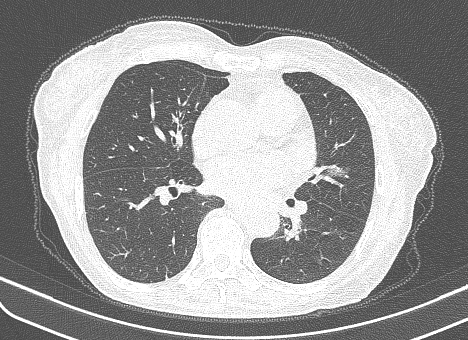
CT of the chest, axial slice, lung window (level -700, width 1500 HU).
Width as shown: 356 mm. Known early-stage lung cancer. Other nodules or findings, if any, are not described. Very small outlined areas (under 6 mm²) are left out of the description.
{"findings": "This slice shows a nodule within the mid left lung, about 23 by 12 mm.", "impression": "This is the known early-stage lung cancer."}